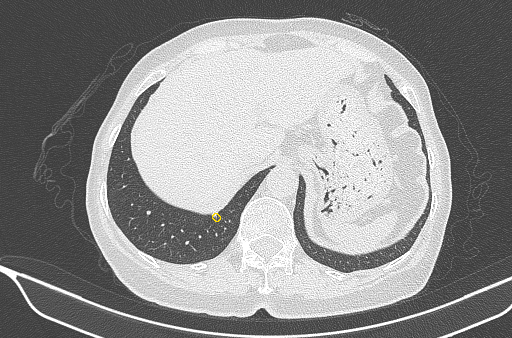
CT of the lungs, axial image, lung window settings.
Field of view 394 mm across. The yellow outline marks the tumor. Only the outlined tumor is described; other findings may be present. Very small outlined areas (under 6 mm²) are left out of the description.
There is a nodule in the lower right lung, toward the back, measuring about 6 by 5 mm on this slice. The tumor is larger on the slices above.